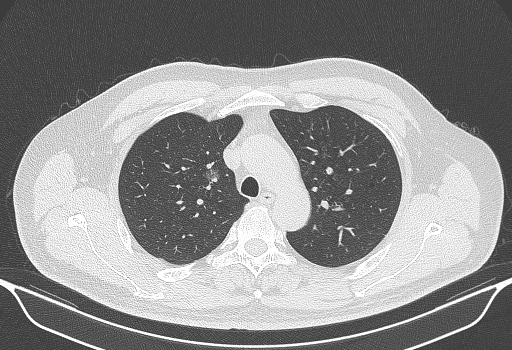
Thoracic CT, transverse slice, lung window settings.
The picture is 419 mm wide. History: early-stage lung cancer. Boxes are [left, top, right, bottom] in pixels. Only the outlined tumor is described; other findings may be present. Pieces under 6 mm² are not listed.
On this image: Nodule in the right lung, surrounded by aerated lung, about 13 by 11 mm in this plane. Its bounding box is [205, 168, 220, 180].
Conclusion: In keeping with the known early-stage lung cancer.